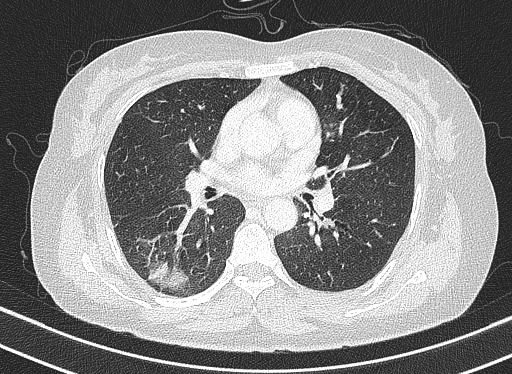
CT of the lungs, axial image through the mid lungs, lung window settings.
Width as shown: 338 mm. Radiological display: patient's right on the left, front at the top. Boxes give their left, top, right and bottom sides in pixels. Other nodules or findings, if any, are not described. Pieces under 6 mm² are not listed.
Findings: Two separate areas of tumor are outlined on this slice. The tumor lies in the mid right lung, surrounded by aerated lung, posteriorly. Part 1 measures about 2.6 x 1.8 cm. Part 2 measures about 7 by 5 mm. Part 1. Position: left=150, top=262, right=187, bottom=289. Part 2. Position: left=156, top=260, right=161, bottom=268.
Impression: Suspicious for primary lung cancer.